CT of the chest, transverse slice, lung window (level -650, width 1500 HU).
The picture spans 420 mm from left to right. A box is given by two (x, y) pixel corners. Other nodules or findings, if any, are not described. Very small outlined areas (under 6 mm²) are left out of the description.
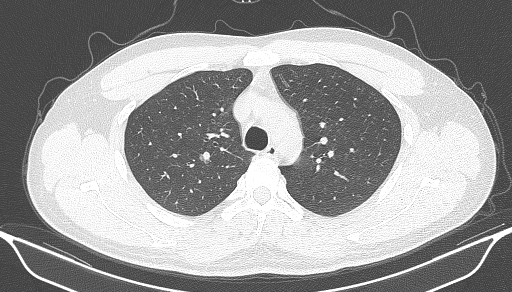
{"findings": "This slice shows a nodule in the right lung, surrounded by aerated lung, about 12 x 8 mm.", "position": "Its bounding box is (199, 154)-(211, 164).", "impression": "Concerning for primary lung cancer."}